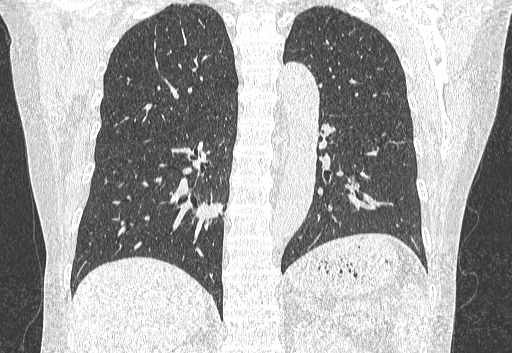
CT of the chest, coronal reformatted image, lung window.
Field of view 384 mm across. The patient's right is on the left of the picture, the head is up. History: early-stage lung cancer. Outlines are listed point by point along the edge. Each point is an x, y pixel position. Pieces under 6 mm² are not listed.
Findings: There is a solid nodule within the lower right lung, measuring about 23 by 18 mm on this plane. Its edge follows 207,203 209,204 220,203 222,205 223,208 222,211 219,213 219,219 214,220 212,223 199,223 199,217 197,216 199,205.
Conclusion: In keeping with the known early-stage lung cancer.